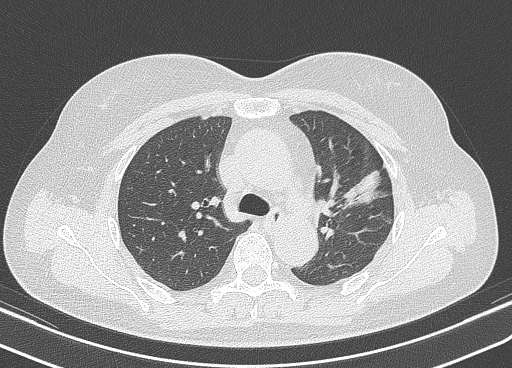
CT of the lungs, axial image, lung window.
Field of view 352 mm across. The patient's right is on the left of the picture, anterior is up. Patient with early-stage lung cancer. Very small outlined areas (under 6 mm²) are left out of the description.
On this image: A mass is seen in the upper left lung, surrounded by aerated lung; it measures about 3.2 x 2.0 cm here.
Impression: In keeping with the known early-stage lung cancer.